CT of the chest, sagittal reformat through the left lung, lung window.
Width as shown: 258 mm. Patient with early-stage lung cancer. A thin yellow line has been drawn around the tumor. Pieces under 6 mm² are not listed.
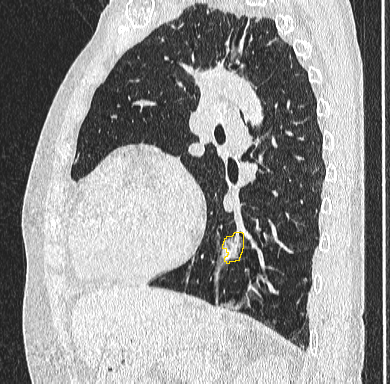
Nodule within the lower left lung, about 22 x 14 mm in this plane. This is the known early-stage lung cancer.